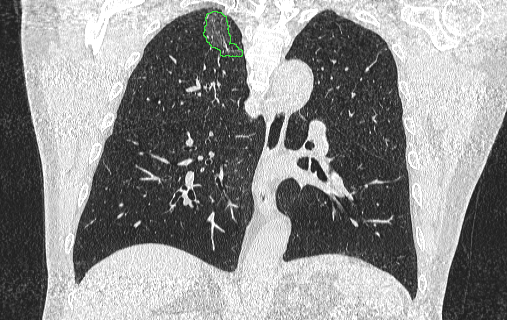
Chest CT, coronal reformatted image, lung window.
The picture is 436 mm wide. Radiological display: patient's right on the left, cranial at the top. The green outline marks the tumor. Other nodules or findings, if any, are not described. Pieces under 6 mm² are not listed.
- Findings: A nodule is seen in the upper right lung; it measures about 46 x 25 mm here.
- Impression: Primary lung cancer should be considered.